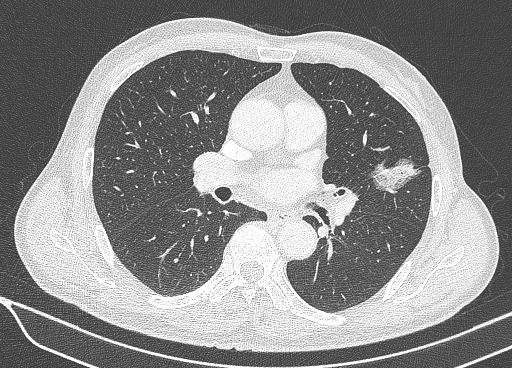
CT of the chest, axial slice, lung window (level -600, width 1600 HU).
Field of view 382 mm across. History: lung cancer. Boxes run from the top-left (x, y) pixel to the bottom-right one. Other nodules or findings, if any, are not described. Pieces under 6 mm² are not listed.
Mass in the mid left lung, surrounded by aerated lung, about 3.8 x 3.0 cm in this plane. Location on the image: (370, 156) to (419, 193). This is the known lung cancer.